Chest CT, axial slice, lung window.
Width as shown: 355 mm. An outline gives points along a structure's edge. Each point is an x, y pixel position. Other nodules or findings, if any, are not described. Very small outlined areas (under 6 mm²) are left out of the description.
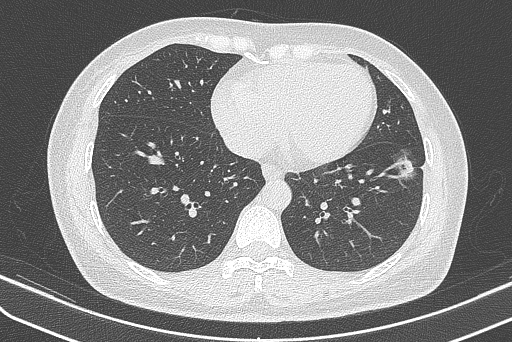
Description: This slice shows a nodule within the lower left lung, with aerated lung around it, about 23 x 19 mm. Its outline runs through 402,153 406,154 407,158 411,160 415,168 414,177 405,185 402,185 397,182 397,180 394,177 396,171 390,167 390,164 394,158.
IMPRESSION: Concerning for primary lung cancer.